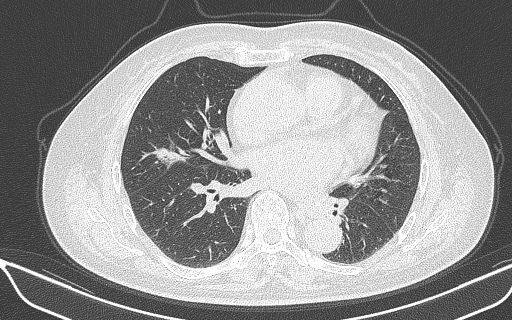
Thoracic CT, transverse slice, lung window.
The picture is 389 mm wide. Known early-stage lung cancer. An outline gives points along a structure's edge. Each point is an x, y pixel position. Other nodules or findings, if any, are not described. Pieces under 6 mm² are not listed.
A nodule is seen within the right lung, with aerated lung around it; it measures about 28 x 18 mm here. Its outline runs through (165, 143) (183, 150) (184, 153) (181, 156) (184, 156) (187, 152) (189, 159) (187, 161) (176, 160) (177, 164) (173, 168) (165, 162) (159, 162) (154, 151). This is the known early-stage lung cancer.